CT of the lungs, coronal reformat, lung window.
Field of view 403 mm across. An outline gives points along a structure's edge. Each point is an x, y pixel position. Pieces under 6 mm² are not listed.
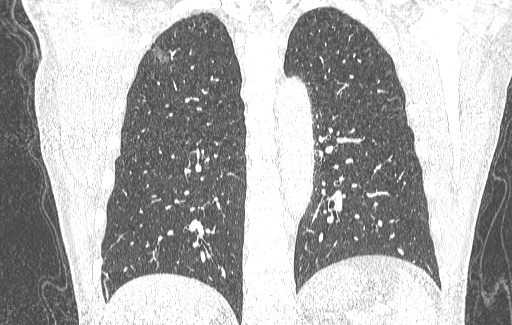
- Findings: This plane shows a nodule in the upper right lung, surrounded by aerated lung, about 16 x 12 mm.
- Position: 154,50 160,51 163,50 165,54 168,55 168,63 166,66 163,64 160,65 156,58 152,57 152,52.
- Impression: Concerning for primary lung cancer.